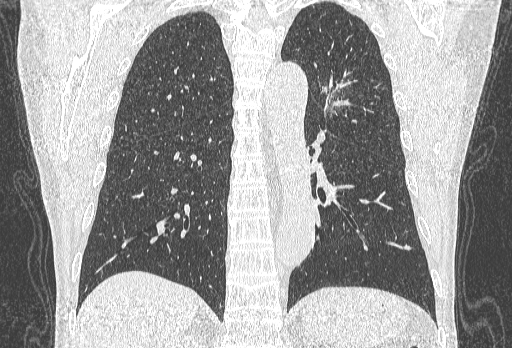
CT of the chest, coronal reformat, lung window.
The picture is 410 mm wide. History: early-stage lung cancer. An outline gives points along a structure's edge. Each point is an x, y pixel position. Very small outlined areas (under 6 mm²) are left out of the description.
FINDINGS: There is a mass in the upper left lung, surrounded by aerated lung, measuring about 3.7 x 2.8 cm on this plane. Outline: 350,72 353,75 353,88 346,92 345,100 343,100 342,104 339,106 338,113 332,114 325,108 326,100 323,98 320,90 317,88 317,85 320,82 322,84 325,81 334,82 341,76 345,74 347,75.
Conclusion: In keeping with the known early-stage lung cancer.